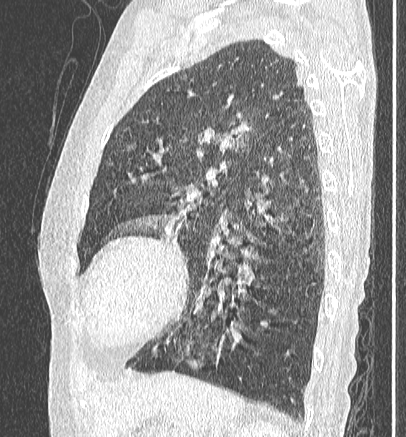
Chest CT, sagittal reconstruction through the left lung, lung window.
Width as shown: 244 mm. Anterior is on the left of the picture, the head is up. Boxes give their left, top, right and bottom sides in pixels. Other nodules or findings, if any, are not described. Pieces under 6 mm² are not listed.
Findings: This plane shows a lesion in the left lung, surrounded by aerated lung, about 24 x 17 mm. Location on the image: left=219, top=116, right=252, bottom=149.
Summary: Primary lung cancer should be considered.